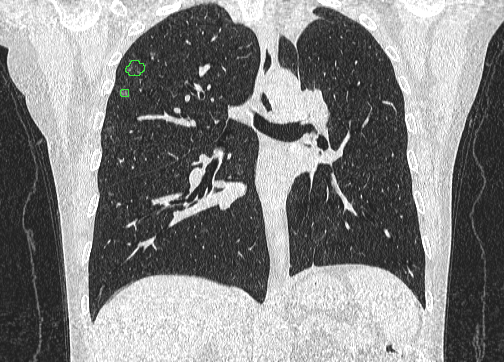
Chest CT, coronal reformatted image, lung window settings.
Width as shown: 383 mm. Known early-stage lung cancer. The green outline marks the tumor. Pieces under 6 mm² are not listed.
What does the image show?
Two separate areas of tumor are outlined on this plane. The tumor lies in the upper right lung, surrounded by aerated lung. Part 1 measures about 14 by 11 mm. Part 2 measures about 6 by 6 mm. Only the margin of the tumor lies in this plane.